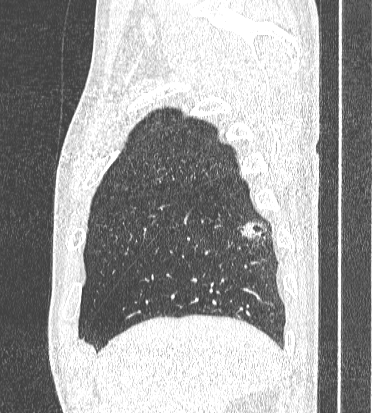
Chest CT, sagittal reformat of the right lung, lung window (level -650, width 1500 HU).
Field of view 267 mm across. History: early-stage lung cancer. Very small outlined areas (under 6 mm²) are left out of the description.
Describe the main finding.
There is a nodule in the lower right lung, surrounded by aerated lung, toward the back, measuring about 1.6 x 1.5 cm on this plane. This is the known early-stage lung cancer.